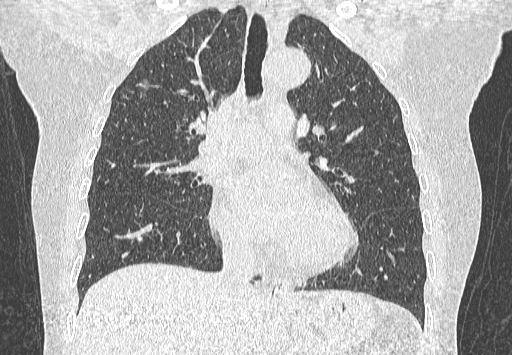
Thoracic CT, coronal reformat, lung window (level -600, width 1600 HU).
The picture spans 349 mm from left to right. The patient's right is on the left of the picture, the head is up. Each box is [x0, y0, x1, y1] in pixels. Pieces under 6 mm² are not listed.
- Findings: There is a nodule in the upper right lung, surrounded by aerated lung, measuring about 10 by 9 mm on this plane.
- Position: [139, 81, 152, 93].
- Impression: Primary lung cancer should be considered.